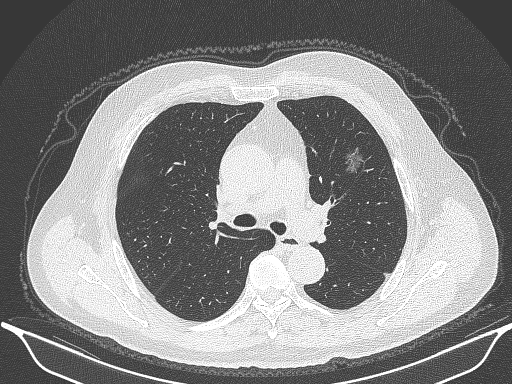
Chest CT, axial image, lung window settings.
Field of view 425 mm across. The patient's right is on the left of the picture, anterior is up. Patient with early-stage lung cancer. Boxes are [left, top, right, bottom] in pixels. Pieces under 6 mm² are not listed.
Description: There is a nodule in the left lung, surrounded by aerated lung, toward the front, measuring about 21 x 17 mm on this slice. Location on the image: [344, 150, 363, 173].
Summary: In keeping with the known early-stage lung cancer.